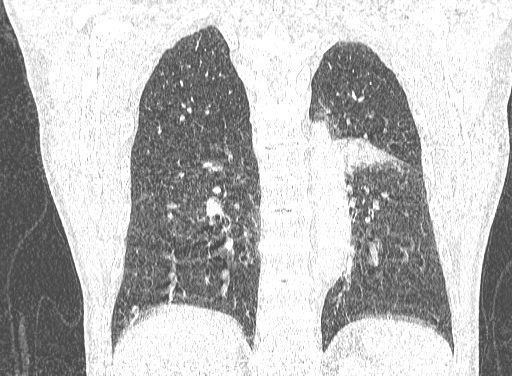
CT of the lungs, coronal reconstruction, lung window settings.
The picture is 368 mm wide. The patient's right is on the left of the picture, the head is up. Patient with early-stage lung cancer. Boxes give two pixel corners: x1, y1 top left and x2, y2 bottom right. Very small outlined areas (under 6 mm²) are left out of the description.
{"findings": "A mass is seen within the mid left lung; it measures about 34 by 24 mm here.", "position": "It lies within x1=344 y1=139 x2=389 y2=172.", "impression": "In keeping with the known early-stage lung cancer."}